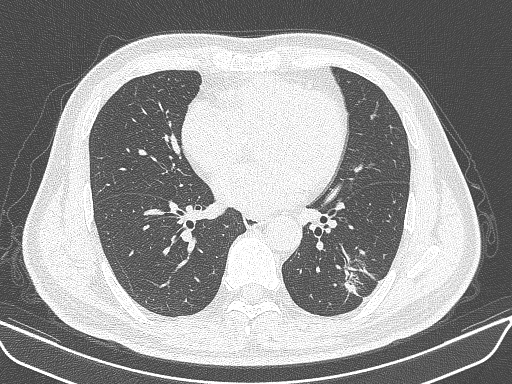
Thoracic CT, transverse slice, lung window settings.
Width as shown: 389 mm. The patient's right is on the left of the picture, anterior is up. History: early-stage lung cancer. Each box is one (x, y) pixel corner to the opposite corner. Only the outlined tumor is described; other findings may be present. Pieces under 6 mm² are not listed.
- Findings: Nodule in the left lung, surrounded by aerated lung, posteriorly, about 19 by 13 mm in this plane.
- Position: (342, 271) to (358, 295).
- Impression: In keeping with the known early-stage lung cancer.